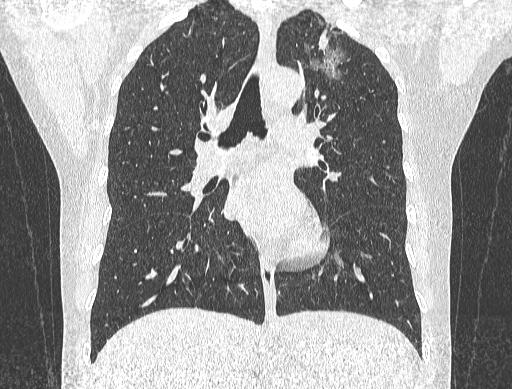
Thoracic CT, coronal reformatted image, lung window settings.
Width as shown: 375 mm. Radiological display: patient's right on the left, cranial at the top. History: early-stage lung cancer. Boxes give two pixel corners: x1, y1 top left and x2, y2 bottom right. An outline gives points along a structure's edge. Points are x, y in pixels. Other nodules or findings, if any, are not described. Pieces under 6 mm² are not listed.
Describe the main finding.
The outlined tumor is cut in two separate parts on this plane. The tumor lies within the upper left lung, with aerated lung around it. Part 1 measures about 36 x 30 mm. Part 2 measures about 9 x 8 mm. In keeping with the known early-stage lung cancer.
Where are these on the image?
Part 1. Outline: 320,34 325,34 330,48 332,46 334,48 339,46 341,49 345,49 344,66 337,67 341,75 336,80 328,77 325,73 321,74 319,69 310,69 309,67 307,57 314,57 316,55 316,48 319,45. Part 2. Its bounding box is x1=304 y1=42 x2=314 y2=52.